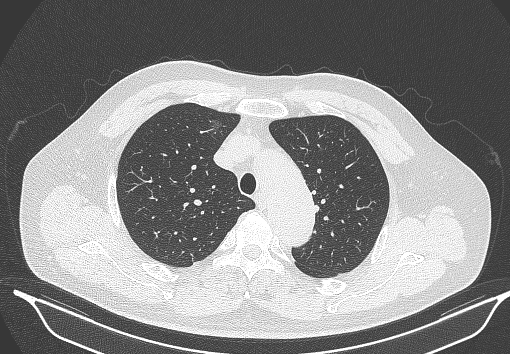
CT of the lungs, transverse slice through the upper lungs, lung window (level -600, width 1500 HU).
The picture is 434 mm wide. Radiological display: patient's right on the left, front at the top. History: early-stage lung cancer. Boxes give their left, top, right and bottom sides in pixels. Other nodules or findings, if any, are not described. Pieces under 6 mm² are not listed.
This slice shows a nodule within the upper right lung, toward the front, about 15 by 14 mm. Its bounding box is left=207, top=120, right=221, bottom=135. In keeping with the known early-stage lung cancer.